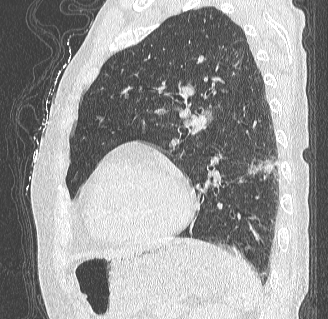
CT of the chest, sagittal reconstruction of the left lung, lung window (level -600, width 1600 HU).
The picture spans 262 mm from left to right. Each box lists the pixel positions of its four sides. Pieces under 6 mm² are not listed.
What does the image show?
Nodule in the left lung, surrounded by aerated lung, toward the back, about 2.2 x 1.8 cm in this plane. Primary lung cancer should be considered.
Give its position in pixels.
Position: left=249, top=158, right=272, bottom=177.